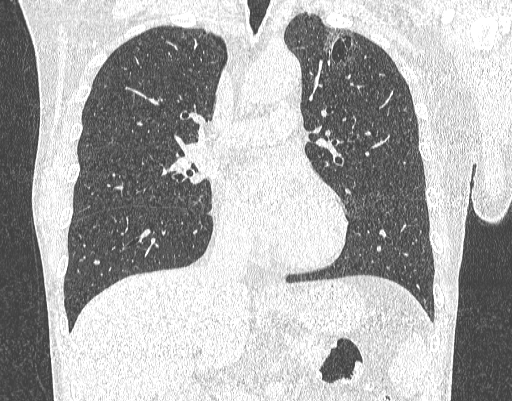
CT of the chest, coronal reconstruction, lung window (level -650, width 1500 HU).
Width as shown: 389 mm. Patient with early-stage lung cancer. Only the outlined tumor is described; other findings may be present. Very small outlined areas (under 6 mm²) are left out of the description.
Findings: This plane shows a mass within the upper left lung, about 3.6 x 3.1 cm.
IMPRESSION: This is the known early-stage lung cancer.